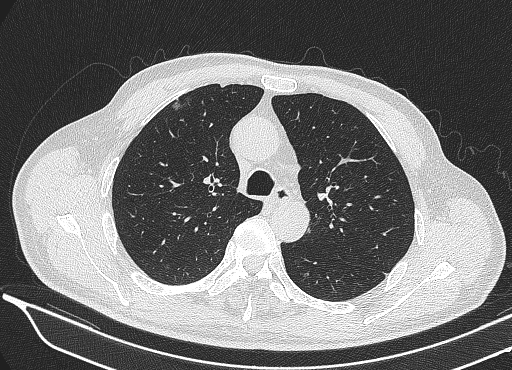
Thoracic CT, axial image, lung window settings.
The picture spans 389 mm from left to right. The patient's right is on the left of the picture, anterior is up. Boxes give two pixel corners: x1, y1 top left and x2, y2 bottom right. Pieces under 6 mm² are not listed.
On this image: A ground-glass nodule is seen in the right lung, anteriorly; it measures about 17 by 11 mm here. Location on the image: x1=172 y1=97 x2=190 y2=113.
IMPRESSION: Concerning for primary lung cancer.